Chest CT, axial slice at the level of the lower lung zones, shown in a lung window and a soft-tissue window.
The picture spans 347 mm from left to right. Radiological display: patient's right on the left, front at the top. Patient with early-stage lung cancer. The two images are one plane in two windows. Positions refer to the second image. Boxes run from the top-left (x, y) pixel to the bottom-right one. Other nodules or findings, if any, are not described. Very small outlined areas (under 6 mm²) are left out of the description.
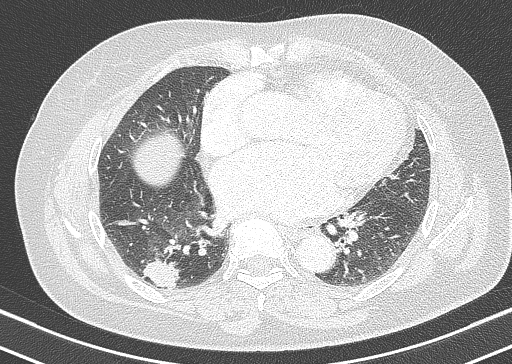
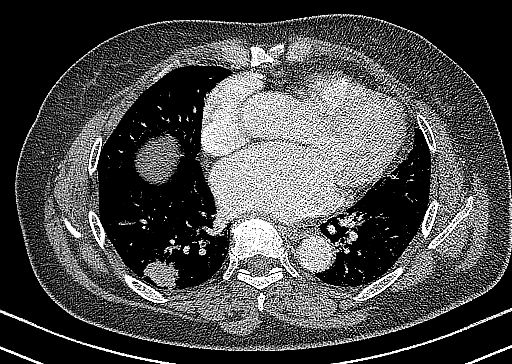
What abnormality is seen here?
There is a solid lesion within the lower right lung, toward the back, measuring about 2.7 x 2.0 cm on this slice. In keeping with the known early-stage lung cancer.
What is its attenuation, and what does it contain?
It has a median density of about 60 HU.
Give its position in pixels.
Location on the image: (144, 259) to (179, 288).